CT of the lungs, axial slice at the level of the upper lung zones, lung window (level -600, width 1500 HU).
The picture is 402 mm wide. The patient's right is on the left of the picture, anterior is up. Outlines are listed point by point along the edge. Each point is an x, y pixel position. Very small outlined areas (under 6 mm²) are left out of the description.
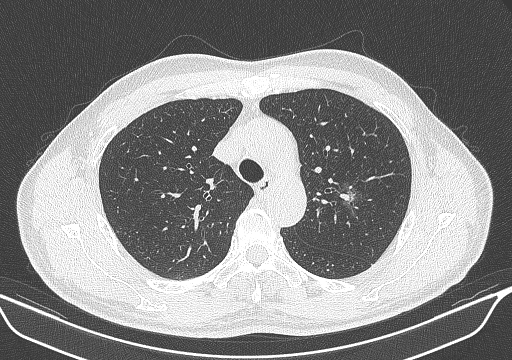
There is a lesion within the upper left lung, with aerated lung around it, measuring about 28 x 23 mm on this slice. Its edge follows 343,183 348,183 350,185 352,185 360,194 365,195 365,199 358,200 354,203 353,206 354,215 352,217 350,217 348,215 349,207 336,194 339,190 339,187. Concerning for primary lung cancer.